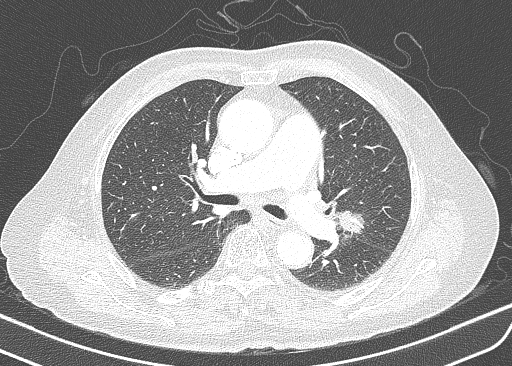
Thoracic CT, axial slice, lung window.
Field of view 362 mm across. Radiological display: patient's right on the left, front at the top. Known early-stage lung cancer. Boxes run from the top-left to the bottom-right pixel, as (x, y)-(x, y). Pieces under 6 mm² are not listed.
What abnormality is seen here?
There is a solid nodule within the mid left lung, with aerated lung around it, measuring about 23 x 19 mm on this slice. This is the known early-stage lung cancer.
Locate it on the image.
Position: (338, 210)-(366, 235).